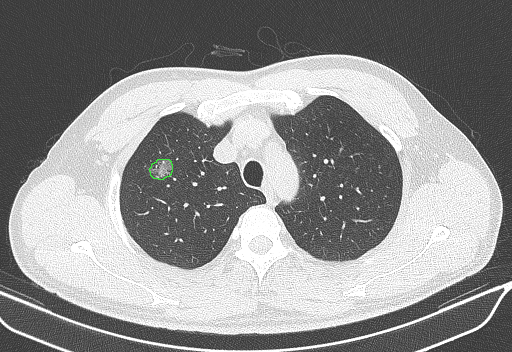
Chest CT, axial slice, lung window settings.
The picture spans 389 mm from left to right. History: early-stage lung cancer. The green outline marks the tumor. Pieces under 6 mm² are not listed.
There is a nodule in the upper right lung, surrounded by aerated lung, measuring about 18 x 14 mm on this slice. In keeping with the known early-stage lung cancer.